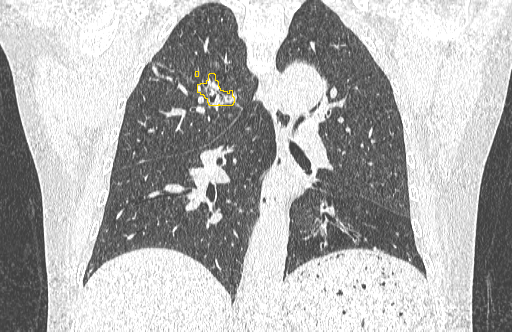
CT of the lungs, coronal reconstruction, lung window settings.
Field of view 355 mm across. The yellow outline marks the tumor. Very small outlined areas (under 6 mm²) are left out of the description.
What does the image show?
Lesion within the right lung, about 27 by 20 mm in this plane. Only the margin of the tumor lies in this plane.